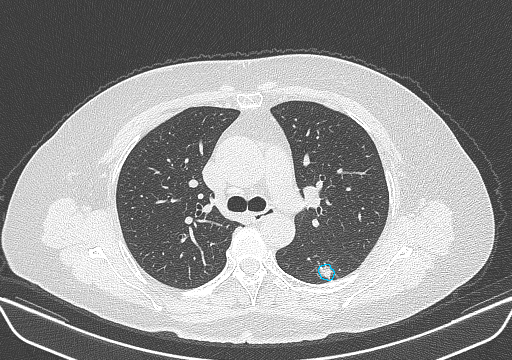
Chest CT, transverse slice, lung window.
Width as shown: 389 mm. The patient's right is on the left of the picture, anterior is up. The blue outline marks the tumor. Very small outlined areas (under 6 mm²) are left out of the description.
{"findings": "There is a nodule within the left lung, posteriorly, measuring about 13 x 10 mm on this slice.", "impression": "Concerning for primary lung cancer."}